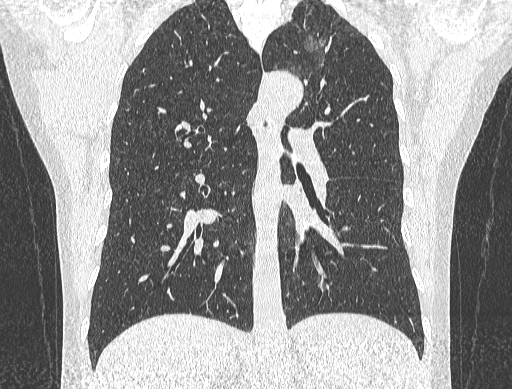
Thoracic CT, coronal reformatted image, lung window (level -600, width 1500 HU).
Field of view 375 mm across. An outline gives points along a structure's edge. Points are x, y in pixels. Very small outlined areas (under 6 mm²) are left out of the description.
Findings: Lesion within the upper left lung, with aerated lung around it, about 22 by 20 mm in this plane. This plane passes near the tumor's edge. Outline: (310, 38) (312, 38) (313, 40) (315, 38) (315, 40) (318, 42) (321, 41) (329, 42) (330, 44) (329, 48) (321, 49) (322, 54) (325, 56) (325, 62) (316, 62) (315, 55) (314, 56) (311, 54) (309, 58) (306, 55) (305, 42).